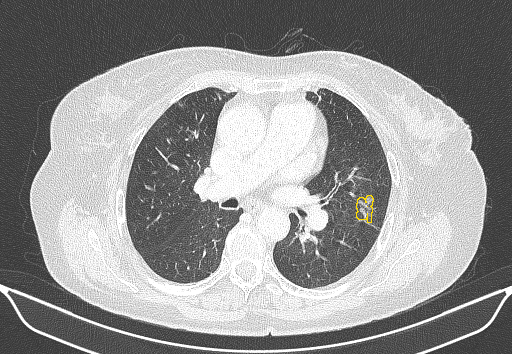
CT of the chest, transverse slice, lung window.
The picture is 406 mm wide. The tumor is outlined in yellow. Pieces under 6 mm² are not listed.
Description: A nodule is seen in the mid left lung, surrounded by aerated lung; it measures about 21 x 12 mm here.
Impression: Concerning for primary lung cancer.